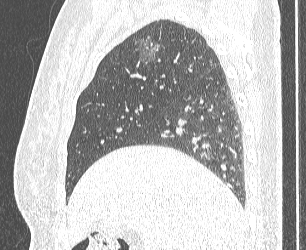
CT of the chest, sagittal reformatted image of the right lung, lung window.
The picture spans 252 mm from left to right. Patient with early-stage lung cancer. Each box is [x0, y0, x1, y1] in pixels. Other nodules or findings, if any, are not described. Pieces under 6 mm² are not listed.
A nodule is seen within the upper right lung, with aerated lung around it; it measures about 23 by 20 mm here. Position: [138, 36, 160, 62]. This is the known early-stage lung cancer.